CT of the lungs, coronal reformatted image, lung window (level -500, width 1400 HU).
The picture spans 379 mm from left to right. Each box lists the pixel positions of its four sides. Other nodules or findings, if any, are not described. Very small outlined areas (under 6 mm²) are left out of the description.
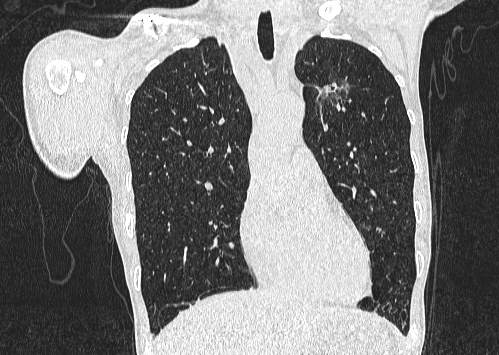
- Findings: There is a nodule in the upper left lung, surrounded by aerated lung, measuring about 28 by 23 mm on this plane.
- Position: It lies within left=314, top=74, right=348, bottom=99.
- Impression: Primary lung cancer should be considered.